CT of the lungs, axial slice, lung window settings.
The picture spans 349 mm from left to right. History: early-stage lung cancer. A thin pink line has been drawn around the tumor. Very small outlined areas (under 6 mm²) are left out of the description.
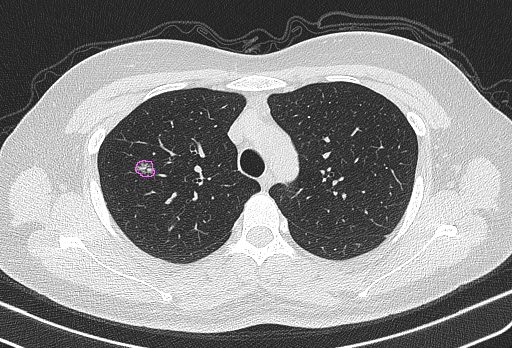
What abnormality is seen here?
There is a nodule within the upper right lung, with aerated lung around it, measuring about 1.3 x 1.1 cm on this slice. This is the known early-stage lung cancer.